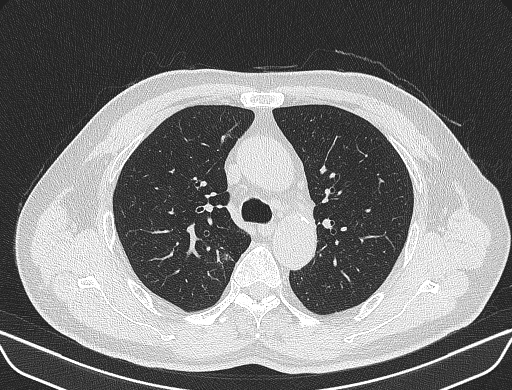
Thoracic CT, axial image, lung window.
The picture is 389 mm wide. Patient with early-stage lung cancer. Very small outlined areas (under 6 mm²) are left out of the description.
- Findings: Nodule in the right lung, toward the back, about 18 x 14 mm in this plane.
- Impression: In keeping with the known early-stage lung cancer.